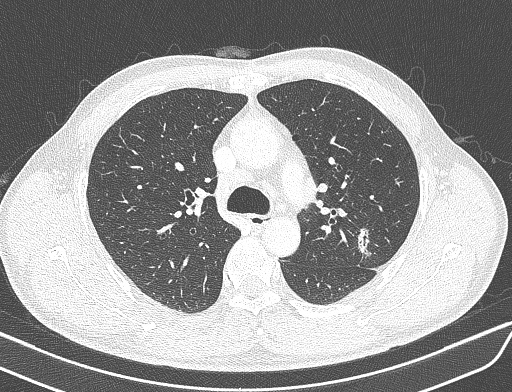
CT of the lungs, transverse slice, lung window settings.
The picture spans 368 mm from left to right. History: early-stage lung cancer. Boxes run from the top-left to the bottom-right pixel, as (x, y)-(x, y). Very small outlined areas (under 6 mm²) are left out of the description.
FINDINGS: There is a nodule in the left lung, surrounded by aerated lung, measuring about 20 by 11 mm on this slice. It lies within (357, 227)-(370, 254).
Summary: In keeping with the known early-stage lung cancer.